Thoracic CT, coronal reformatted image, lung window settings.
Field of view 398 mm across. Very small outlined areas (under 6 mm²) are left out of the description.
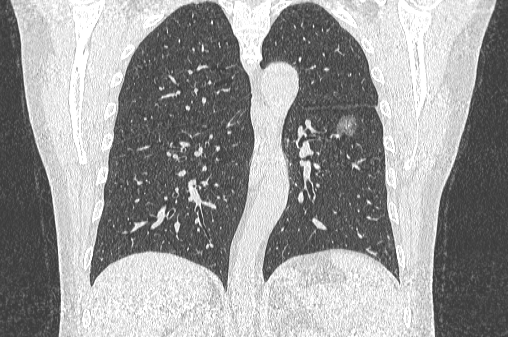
Nodule within the mid left lung, with aerated lung around it, about 22 x 18 mm in this plane. Concerning for primary lung cancer.